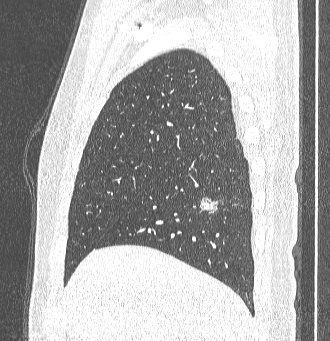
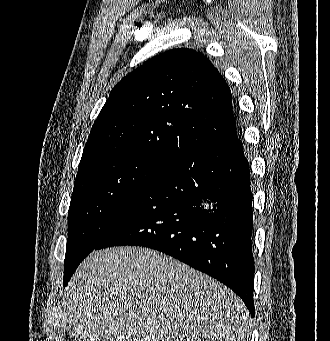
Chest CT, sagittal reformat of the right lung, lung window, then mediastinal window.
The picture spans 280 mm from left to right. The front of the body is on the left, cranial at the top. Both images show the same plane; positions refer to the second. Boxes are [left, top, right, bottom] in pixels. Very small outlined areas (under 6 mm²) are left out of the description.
On this image: A solid nodule is seen within the lower right lung, with aerated lung around it, toward the back; it measures about 17 x 15 mm here. It lies within [199, 195, 216, 213].
IMPRESSION: Suspicious for primary lung cancer.